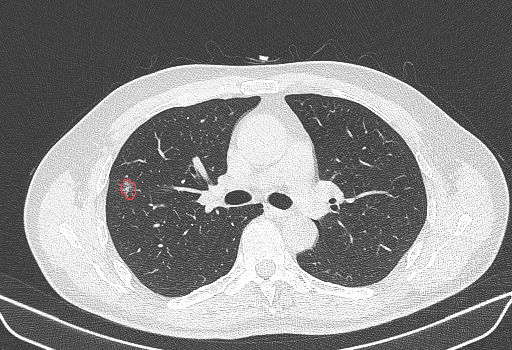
CT of the lungs, axial slice, lung window (level -600, width 1500 HU).
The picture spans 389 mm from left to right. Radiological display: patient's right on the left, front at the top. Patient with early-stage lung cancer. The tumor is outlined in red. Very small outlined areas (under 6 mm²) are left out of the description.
A nodule is seen within the mid right lung, with aerated lung around it; it measures about 15 x 11 mm here. In keeping with the known early-stage lung cancer.